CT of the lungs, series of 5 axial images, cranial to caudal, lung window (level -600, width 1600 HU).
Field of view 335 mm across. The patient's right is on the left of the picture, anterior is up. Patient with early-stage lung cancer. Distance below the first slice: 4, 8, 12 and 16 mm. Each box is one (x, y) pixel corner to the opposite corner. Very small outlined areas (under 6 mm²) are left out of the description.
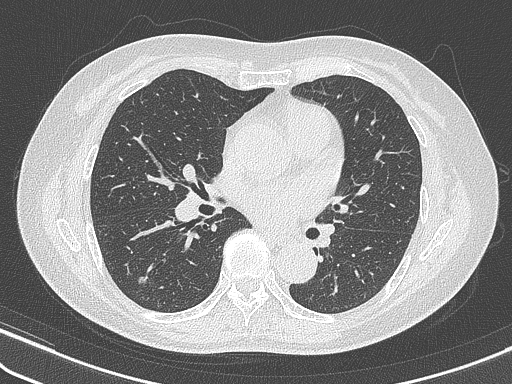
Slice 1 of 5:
This slice shows a nodule in the mid right lung, surrounded by aerated lung, toward the back, about 14 x 9 mm. Position: (139, 276) to (156, 288).
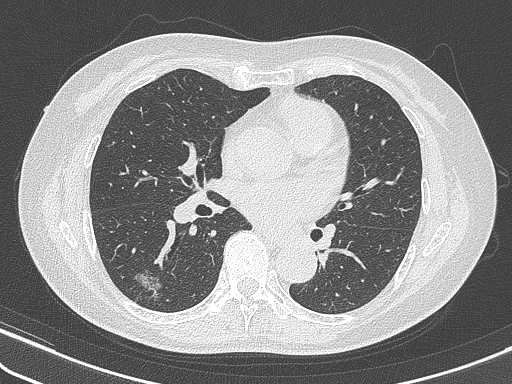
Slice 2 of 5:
The nodule measures about 20 x 11 mm here.
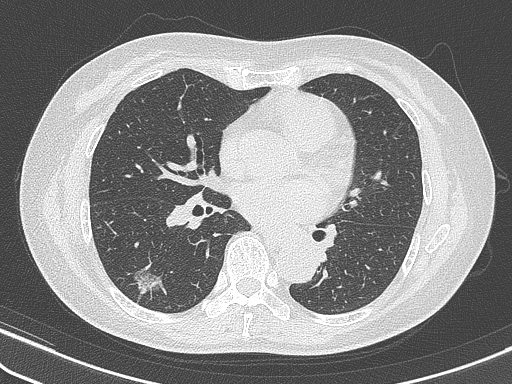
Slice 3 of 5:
It measures about 1.9 x 1.5 cm on this slice.
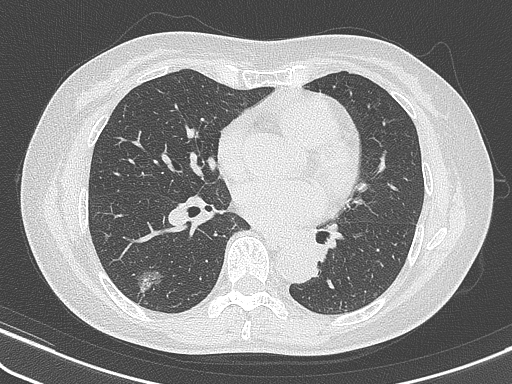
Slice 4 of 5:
At this level it is about 18 by 14 mm.
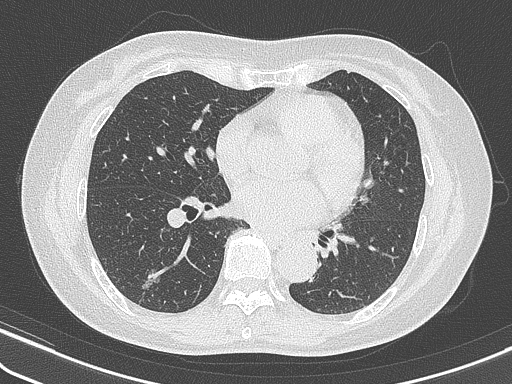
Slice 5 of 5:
A nodule is seen in the right lung, surrounded by aerated lung, toward the back; it measures about 16 by 11 mm here.
Conclusion: Nodule measuring 19 by 15 mm on its widest slice and 22 mm from top to bottom, volume about 2.7 mL. This is the known early-stage lung cancer.